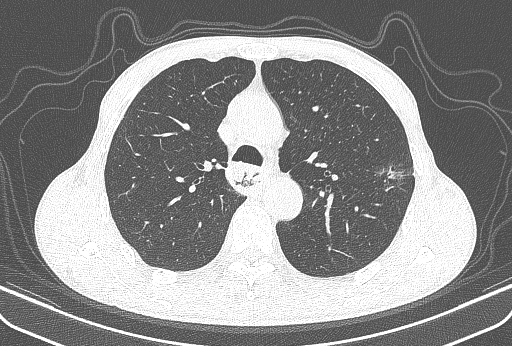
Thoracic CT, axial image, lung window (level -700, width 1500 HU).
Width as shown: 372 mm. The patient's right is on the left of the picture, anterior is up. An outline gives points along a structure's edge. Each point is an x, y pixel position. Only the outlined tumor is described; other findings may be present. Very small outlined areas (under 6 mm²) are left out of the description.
Nodule in the left lung, surrounded by aerated lung, about 2.1 x 1.8 cm in this plane. Its edge follows 386,164 396,165 398,168 401,167 404,168 406,176 402,182 399,183 398,185 388,187 383,183 379,171 382,169 382,167 384,169. Concerning for primary lung cancer.